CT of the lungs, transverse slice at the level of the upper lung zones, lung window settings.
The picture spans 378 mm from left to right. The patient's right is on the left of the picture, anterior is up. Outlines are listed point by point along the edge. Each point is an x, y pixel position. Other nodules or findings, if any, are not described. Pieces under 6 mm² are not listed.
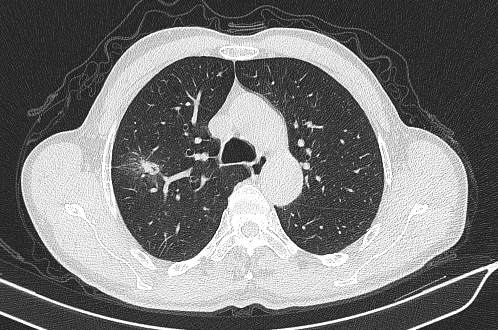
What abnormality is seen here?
A lesion is seen within the upper right lung, with aerated lung around it; it measures about 29 by 22 mm here. Suspicious for primary lung cancer.
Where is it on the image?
Its edge follows 135,150 139,150 143,154 145,154 152,162 155,161 160,169 161,168 163,169 161,170 159,168 154,177 147,178 145,176 142,179 140,179 138,177 138,174 133,171 127,164 128,162 127,159 131,155 130,153.